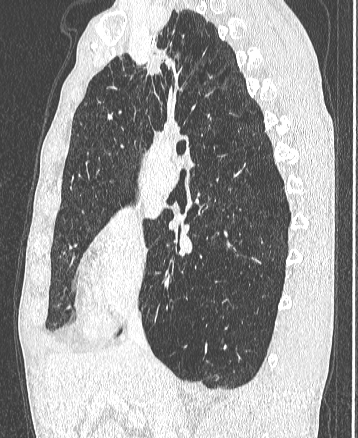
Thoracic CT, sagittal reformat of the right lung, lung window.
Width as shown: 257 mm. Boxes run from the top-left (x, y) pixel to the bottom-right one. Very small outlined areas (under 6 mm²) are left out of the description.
A solid nodule is seen within the upper right lung; it measures about 2.4 x 2.0 cm here. Position: (145, 46) to (174, 77). Primary lung cancer should be considered.